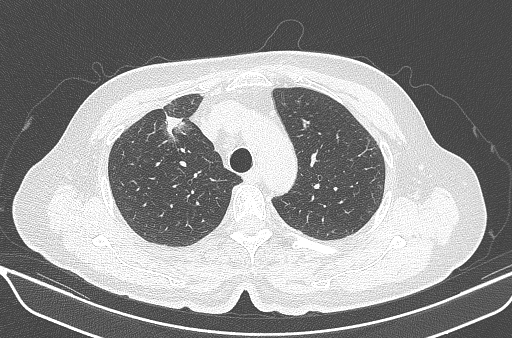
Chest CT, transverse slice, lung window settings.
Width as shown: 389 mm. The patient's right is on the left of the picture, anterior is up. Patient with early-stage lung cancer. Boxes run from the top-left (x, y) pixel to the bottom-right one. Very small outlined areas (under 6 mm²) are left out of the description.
Description: There is a solid nodule within the upper right lung, with aerated lung around it, toward the front, measuring about 2.4 x 2.2 cm on this slice. Location on the image: (160, 113) to (187, 142).
Impression: In keeping with the known early-stage lung cancer.